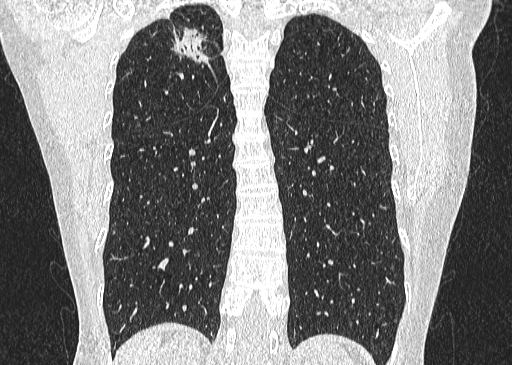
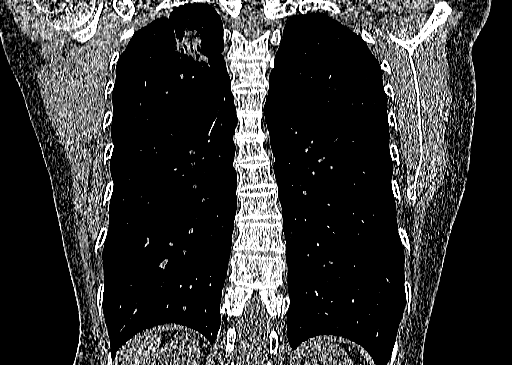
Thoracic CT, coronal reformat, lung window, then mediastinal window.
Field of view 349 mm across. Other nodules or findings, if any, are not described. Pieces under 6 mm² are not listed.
A solid nodule is seen in the upper right lung; it measures about 2.9 x 2.2 cm here. Concerning for primary lung cancer.